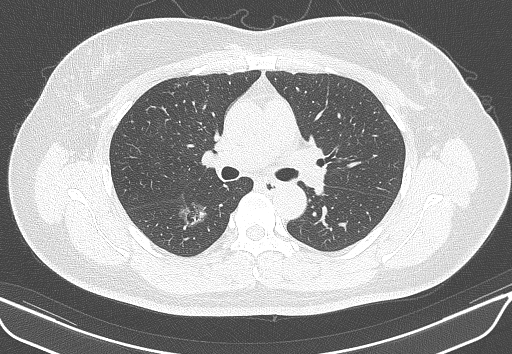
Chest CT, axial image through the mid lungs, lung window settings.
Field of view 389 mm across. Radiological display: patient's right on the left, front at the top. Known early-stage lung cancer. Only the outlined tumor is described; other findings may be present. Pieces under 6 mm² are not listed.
FINDINGS: A nodule is seen in the mid right lung, surrounded by aerated lung, posteriorly; it measures about 23 x 19 mm here.
Conclusion: In keeping with the known early-stage lung cancer.